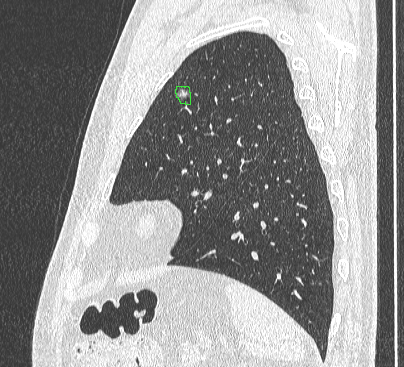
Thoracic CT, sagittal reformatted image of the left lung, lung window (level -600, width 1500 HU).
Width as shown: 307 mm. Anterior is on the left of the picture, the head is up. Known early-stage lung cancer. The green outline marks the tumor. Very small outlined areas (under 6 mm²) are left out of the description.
A nodule is seen in the upper left lung, surrounded by aerated lung, anteriorly; it measures about 16 by 11 mm here. In keeping with the known early-stage lung cancer.